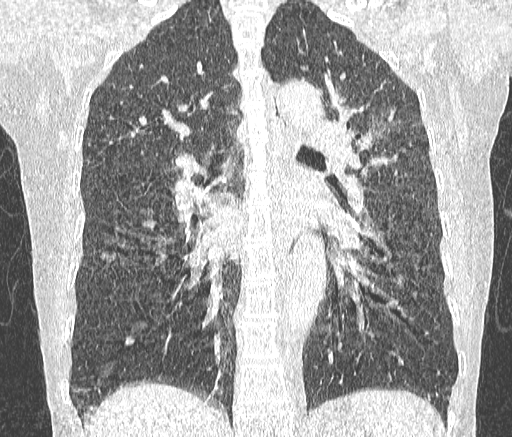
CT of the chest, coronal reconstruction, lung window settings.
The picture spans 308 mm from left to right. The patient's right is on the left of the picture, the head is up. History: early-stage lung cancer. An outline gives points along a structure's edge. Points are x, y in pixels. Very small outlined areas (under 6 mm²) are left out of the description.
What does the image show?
This plane shows a mass in the left lung, surrounded by aerated lung, about 34 by 22 mm. In keeping with the known early-stage lung cancer.
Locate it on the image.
Its outline runs through (378, 113) (388, 113) (390, 120) (396, 120) (397, 113) (400, 113) (404, 125) (393, 128) (391, 137) (380, 146) (380, 150) (377, 145) (365, 147) (361, 145) (359, 149) (355, 144) (356, 138) (359, 138) (366, 129) (369, 115) (373, 115) (376, 120).